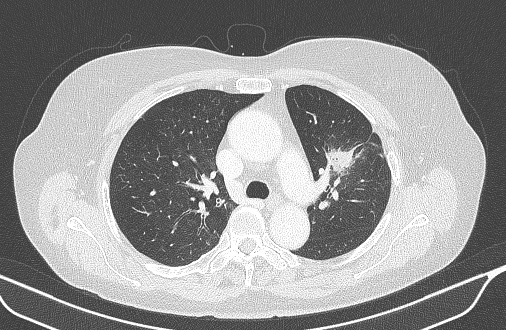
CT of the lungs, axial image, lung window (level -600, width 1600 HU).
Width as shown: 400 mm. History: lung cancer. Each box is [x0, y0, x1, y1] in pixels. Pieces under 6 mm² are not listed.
On this image: This slice shows a lesion within the left lung, about 2.1 x 1.5 cm. This slice lies near the upper end of the tumor. Its bounding box is [329, 151, 353, 169].